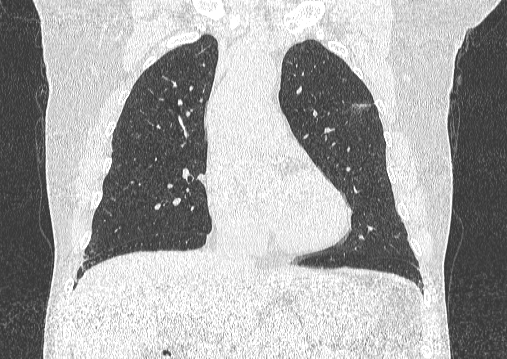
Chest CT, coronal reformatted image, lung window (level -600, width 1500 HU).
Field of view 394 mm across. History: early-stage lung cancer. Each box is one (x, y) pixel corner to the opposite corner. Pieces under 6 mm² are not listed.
Two separate areas of tumor are outlined on this plane. The tumor lies in the left lung, surrounded by aerated lung. Part 1 measures about 10 by 8 mm. Part 2 measures about 5 x 3 mm. This plane passes near the tumor's edge. Part 1. Position: (355, 103) to (366, 108). Part 2. Location on the image: (350, 103) to (352, 108).